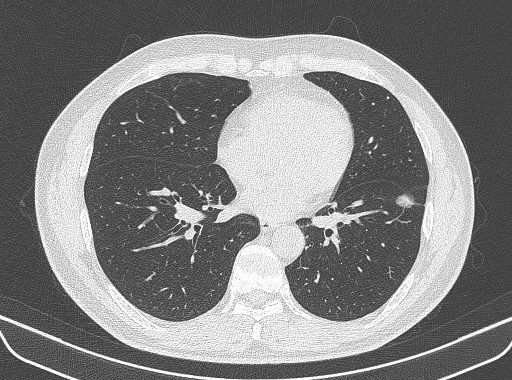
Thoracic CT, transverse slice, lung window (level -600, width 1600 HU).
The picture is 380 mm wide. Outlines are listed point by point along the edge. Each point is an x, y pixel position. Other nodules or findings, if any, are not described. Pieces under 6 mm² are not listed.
Description: Nodule in the left lung, surrounded by aerated lung, about 15 by 12 mm in this plane. Its outline runs through 404,193 412,195 414,200 413,205 407,209 403,208 395,201 397,197.
Summary: Suspicious for primary lung cancer.